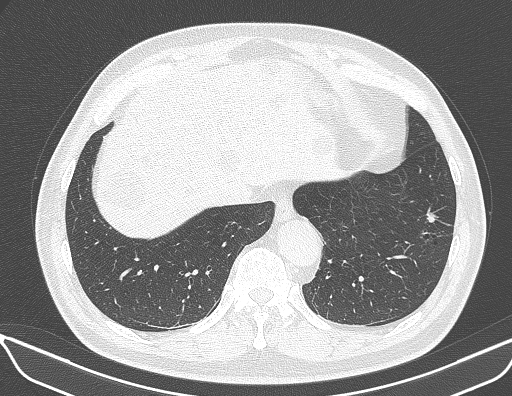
CT of the chest, axial image, lung window settings.
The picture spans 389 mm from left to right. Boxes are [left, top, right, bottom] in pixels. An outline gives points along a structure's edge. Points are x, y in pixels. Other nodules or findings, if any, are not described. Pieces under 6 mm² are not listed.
FINDINGS: The outlined tumor is cut in two separate parts on this slice. The tumor lies within the lower left lung, with aerated lung around it. Part 1 measures about 16 by 11 mm. Part 2 measures about 6 by 6 mm. This slice lies near the lower end of the tumor. Part 1. Outline: 425,230 438,231 439,236 433,237 430,239 429,242 426,242 420,236 420,232. Part 2. It lies within [427, 216, 433, 221].